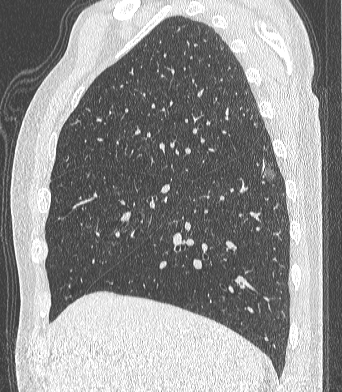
CT of the lungs, sagittal reconstruction of the right lung, lung window.
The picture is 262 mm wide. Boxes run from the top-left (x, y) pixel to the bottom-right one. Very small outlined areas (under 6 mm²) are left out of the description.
Findings: Nodule in the mid right lung, surrounded by aerated lung, posteriorly, about 1.9 x 1.4 cm in this plane. Location on the image: (259, 162) to (276, 184).
Impression: Concerning for primary lung cancer.